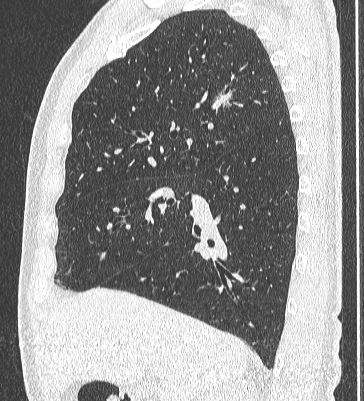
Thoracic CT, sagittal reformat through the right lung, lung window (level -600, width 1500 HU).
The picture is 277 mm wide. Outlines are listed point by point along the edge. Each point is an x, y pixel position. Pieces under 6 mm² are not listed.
On this image: This plane shows a nodule in the upper right lung, surrounded by aerated lung, toward the back, about 22 by 16 mm. Its outline runs through 227,83 230,86 236,88 234,99 231,101 229,108 218,108 214,104 214,95 216,95 218,92 221,92 222,88.
Conclusion: Suspicious for primary lung cancer.